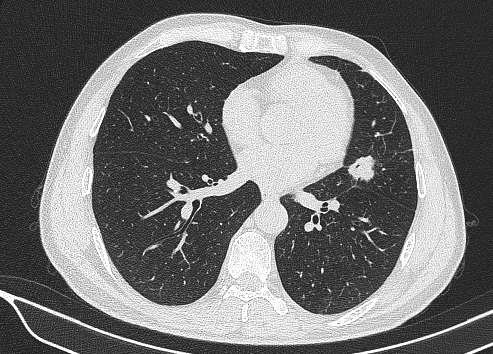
Thoracic CT, axial slice, lung window (level -500, width 1400 HU).
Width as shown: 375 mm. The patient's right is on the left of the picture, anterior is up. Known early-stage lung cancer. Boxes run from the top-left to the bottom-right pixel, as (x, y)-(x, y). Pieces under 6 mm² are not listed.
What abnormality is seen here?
Solid nodule within the left lung, with aerated lung around it, about 2.5 x 2.0 cm in this plane. In keeping with the known early-stage lung cancer.
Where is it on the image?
It lies within (348, 156)-(378, 182).